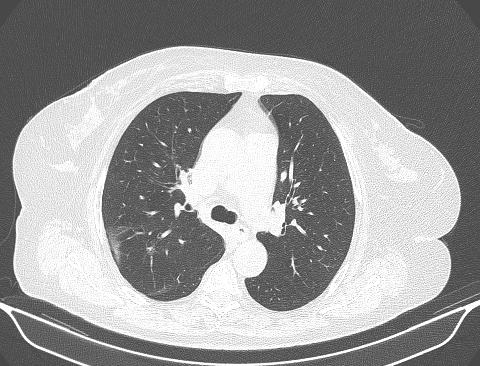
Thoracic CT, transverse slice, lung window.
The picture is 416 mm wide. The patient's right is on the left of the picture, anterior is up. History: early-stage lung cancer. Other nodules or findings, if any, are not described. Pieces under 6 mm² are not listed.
- Findings: Nodule in the right lung, surrounded by aerated lung, toward the back, about 19 by 13 mm in this plane.
- Impression: This is the known early-stage lung cancer.